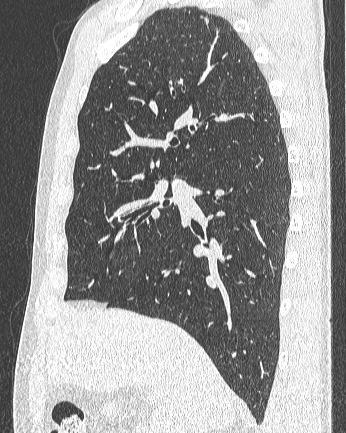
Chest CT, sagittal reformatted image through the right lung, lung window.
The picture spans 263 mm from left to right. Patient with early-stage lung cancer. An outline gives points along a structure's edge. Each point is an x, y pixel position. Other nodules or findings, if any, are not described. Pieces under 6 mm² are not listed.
A nodule is seen within the upper right lung, with aerated lung around it; it measures about 10 x 6 mm here. Only the margin of the tumor lies in this plane. Its edge follows (171, 78) (181, 78) (182, 82) (174, 83) (173, 81) (170, 80).